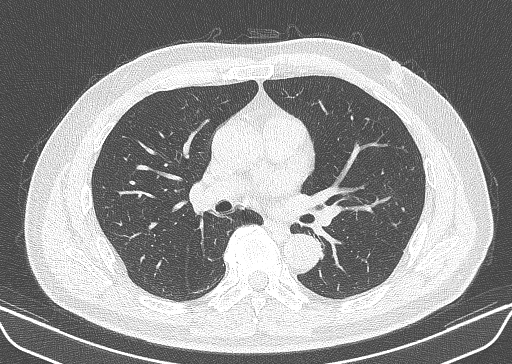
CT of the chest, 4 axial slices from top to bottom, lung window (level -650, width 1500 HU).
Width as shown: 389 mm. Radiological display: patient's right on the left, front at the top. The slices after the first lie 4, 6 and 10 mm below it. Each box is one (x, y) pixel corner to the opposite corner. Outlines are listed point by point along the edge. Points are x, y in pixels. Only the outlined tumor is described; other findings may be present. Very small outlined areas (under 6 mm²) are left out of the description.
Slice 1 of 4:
This slice shows a nodule within the mid left lung, with aerated lung around it, about 11 x 7 mm. The tumor is larger on the slices below. Outline: 388,195 394,198 391,199 387,203 383,202 381,199.
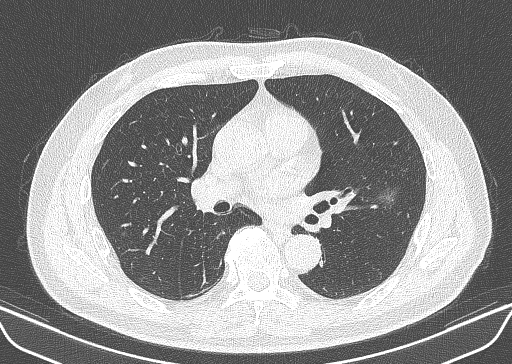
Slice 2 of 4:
It measures about 17 x 15 mm on this slice. Position: (377, 188) to (397, 208).
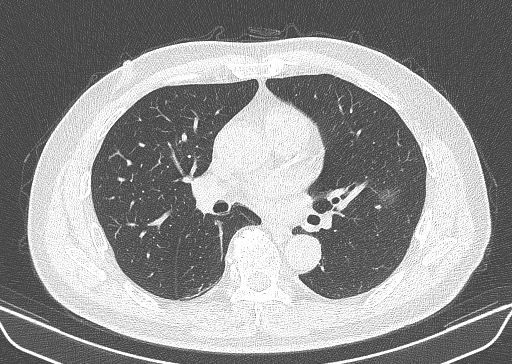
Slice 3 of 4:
It measures about 16 x 15 mm on this slice. It lies within (378, 189) to (395, 207).
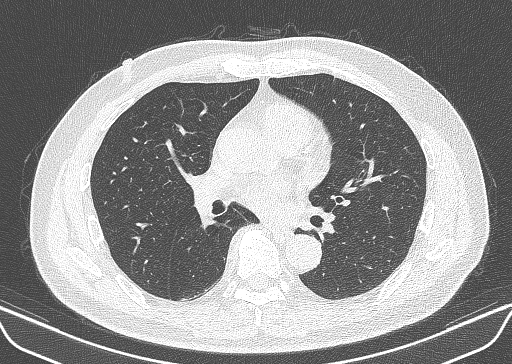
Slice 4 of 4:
At this level it is about 12 x 9 mm. The tumor is larger on the slices above. Its bounding box is (380, 191) to (394, 202).
IMPRESSION: Ground-glass nodule measuring 17 x 15 mm on its widest slice and 13 mm from top to bottom, volume about 1.3 mL. Suspicious for primary lung cancer.